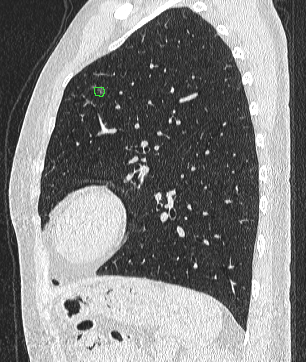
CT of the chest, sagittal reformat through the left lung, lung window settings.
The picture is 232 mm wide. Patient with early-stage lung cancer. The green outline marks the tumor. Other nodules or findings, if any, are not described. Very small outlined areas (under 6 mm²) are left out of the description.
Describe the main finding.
This plane shows a nodule within the upper left lung, with aerated lung around it, anteriorly, about 8 by 7 mm. Only the margin of the tumor lies in this plane.